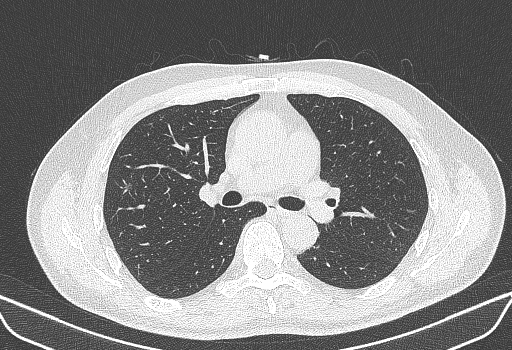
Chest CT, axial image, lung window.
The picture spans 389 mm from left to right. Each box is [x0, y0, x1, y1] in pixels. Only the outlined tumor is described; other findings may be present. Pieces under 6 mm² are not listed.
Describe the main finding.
Nodule within the mid right lung, with aerated lung around it, about 10 by 8 mm in this plane. Suspicious for primary lung cancer.
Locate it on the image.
Its bounding box is [122, 182, 132, 192].